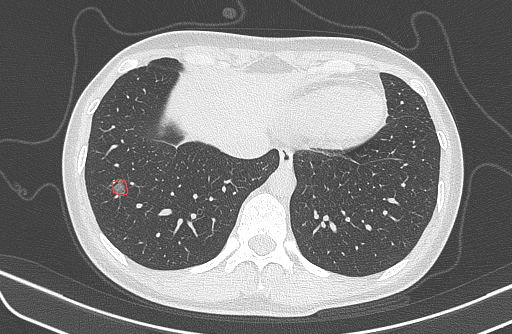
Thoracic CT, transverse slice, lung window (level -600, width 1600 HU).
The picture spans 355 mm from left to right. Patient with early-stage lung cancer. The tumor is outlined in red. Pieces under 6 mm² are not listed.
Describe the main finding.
A ground-glass nodule is seen in the lower right lung, surrounded by aerated lung; it measures about 12 x 10 mm here. In keeping with the known early-stage lung cancer.